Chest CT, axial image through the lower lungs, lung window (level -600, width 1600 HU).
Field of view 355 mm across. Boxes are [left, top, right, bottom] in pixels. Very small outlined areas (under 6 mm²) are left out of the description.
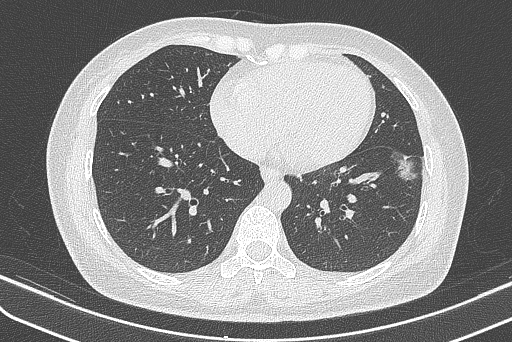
This slice shows a nodule within the lower left lung, with aerated lung around it, about 21 by 14 mm. Its bounding box is [393, 155, 414, 181]. Concerning for primary lung cancer.